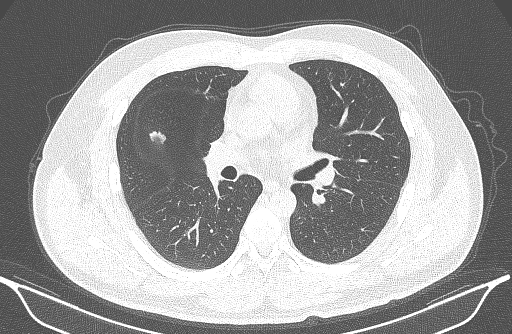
CT of the lungs, axial image, lung window (level -700, width 1500 HU).
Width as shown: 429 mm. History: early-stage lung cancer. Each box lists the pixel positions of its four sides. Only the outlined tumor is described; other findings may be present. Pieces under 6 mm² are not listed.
{"findings": "Nodule within the mid right lung, with aerated lung around it, about 1.6 x 1.1 cm in this plane.", "position": "left=149, top=131, right=166, bottom=144.", "impression": "This is the known early-stage lung cancer."}